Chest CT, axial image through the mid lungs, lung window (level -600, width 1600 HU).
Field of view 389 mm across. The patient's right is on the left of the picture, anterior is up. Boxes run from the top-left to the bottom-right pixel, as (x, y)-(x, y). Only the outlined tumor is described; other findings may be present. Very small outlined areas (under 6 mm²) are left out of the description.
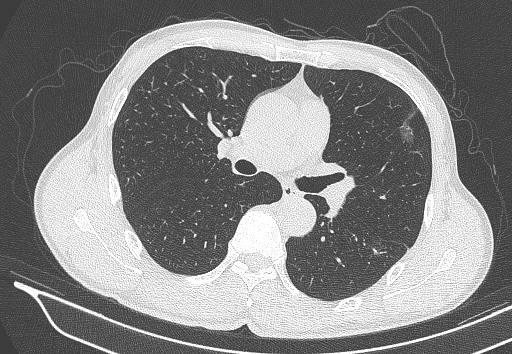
FINDINGS: Two separate areas of tumor are outlined on this slice. The tumor lies in the mid left lung, surrounded by aerated lung. Part 1 measures about 17 x 16 mm. Part 2 measures about 4 x 2 mm. Part 1. Position: (400, 125)-(417, 145). Part 2. Location on the image: (413, 130)-(415, 134).
Impression: Suspicious for primary lung cancer.